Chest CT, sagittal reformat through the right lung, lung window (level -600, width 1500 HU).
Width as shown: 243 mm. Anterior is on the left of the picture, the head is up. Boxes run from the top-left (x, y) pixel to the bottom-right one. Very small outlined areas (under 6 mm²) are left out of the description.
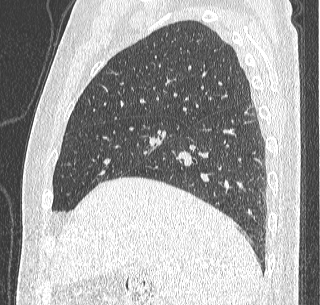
- Findings: This plane shows a nodule in the mid right lung, surrounded by aerated lung, about 1.4 x 1.0 cm.
- Position: (148, 133) to (164, 146).
- Impression: Concerning for primary lung cancer.